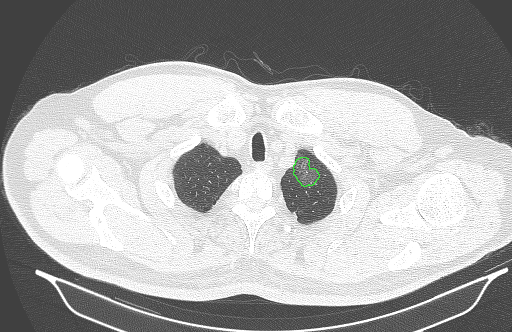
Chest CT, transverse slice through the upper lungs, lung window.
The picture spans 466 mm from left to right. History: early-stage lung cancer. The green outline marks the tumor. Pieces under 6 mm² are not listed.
Description: There is a nodule within the upper left lung, with aerated lung around it, measuring about 26 x 18 mm on this slice.
Summary: This is the known early-stage lung cancer.